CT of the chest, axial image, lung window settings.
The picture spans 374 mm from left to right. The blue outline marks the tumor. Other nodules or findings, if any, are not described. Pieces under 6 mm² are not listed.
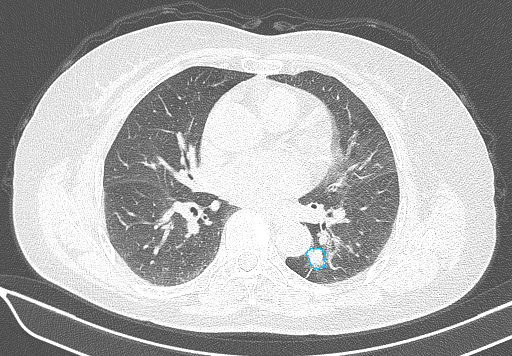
Solid nodule in the left lung, toward the back, about 16 by 14 mm in this plane. Suspicious for primary lung cancer.